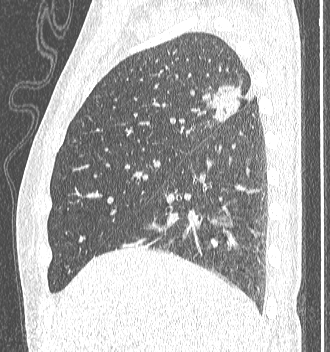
Thoracic CT, sagittal reconstruction through the right lung, lung window (level -700, width 1500 HU).
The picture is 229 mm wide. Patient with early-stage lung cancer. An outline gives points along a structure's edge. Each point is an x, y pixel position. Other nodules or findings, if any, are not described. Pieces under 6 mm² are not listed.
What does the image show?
Solid lesion within the right lung, with aerated lung around it, posteriorly, about 28 by 23 mm in this plane. In keeping with the known early-stage lung cancer.
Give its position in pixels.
Its edge follows 222,82 225,82 226,84 232,82 236,87 238,87 239,90 242,92 242,100 239,101 239,108 236,114 234,114 230,119 219,120 214,114 214,108 211,104 208,104 208,101 213,99 214,91 221,86.